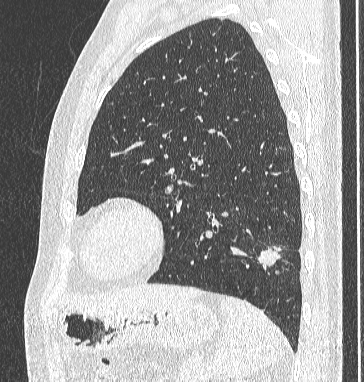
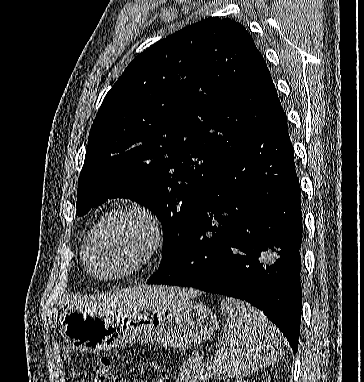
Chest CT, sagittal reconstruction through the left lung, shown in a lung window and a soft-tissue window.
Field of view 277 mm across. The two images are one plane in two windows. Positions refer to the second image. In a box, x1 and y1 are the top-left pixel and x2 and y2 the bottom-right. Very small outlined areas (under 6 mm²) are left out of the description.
FINDINGS: There is a nodule in the lower left lung, surrounded by aerated lung, posteriorly, measuring about 22 x 15 mm on this plane. It has a median CT number of about 15 HU. Position: x1=257 y1=246 x2=281 y2=266.
Impression: Suspicious for primary lung cancer.